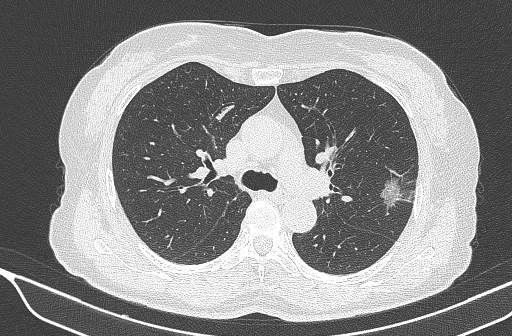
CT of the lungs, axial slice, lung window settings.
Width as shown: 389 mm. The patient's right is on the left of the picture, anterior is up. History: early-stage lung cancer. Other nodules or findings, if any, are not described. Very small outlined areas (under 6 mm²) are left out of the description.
Nodule in the left lung, surrounded by aerated lung, about 2.2 x 1.7 cm in this plane. This is the known early-stage lung cancer.